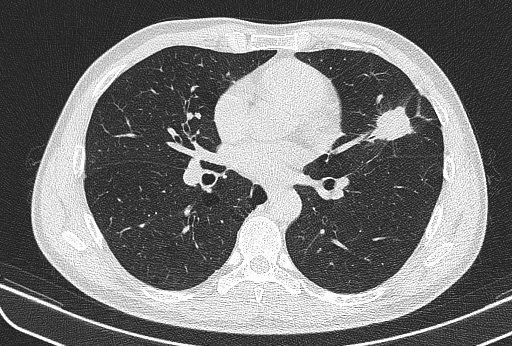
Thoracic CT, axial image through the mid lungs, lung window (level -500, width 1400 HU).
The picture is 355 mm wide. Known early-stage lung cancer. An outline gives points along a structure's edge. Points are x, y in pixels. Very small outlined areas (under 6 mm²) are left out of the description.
FINDINGS: Solid lesion in the mid left lung, surrounded by aerated lung, about 2.8 x 2.3 cm in this plane. Its outline runs through 399,106 407,111 408,116 411,120 411,125 408,133 400,138 394,139 380,137 374,131 380,114 386,109 396,108.
Impression: In keeping with the known early-stage lung cancer.